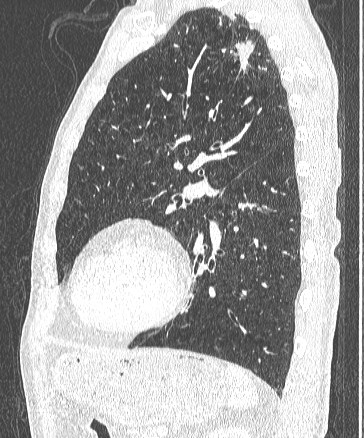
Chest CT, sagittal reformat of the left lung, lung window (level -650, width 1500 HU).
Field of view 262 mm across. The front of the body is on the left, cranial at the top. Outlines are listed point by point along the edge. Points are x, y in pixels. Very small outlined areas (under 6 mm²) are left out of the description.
Solid nodule within the upper left lung, with aerated lung around it, toward the back, about 2.5 x 1.9 cm in this plane. Its outline runs through (247, 38) (253, 40) (251, 53) (247, 57) (249, 61) (249, 66) (244, 67) (243, 69) (237, 69) (236, 66) (237, 57) (235, 55) (233, 57) (229, 57) (228, 50) (229, 49) (235, 50) (237, 48) (237, 43) (239, 40) (242, 39) (244, 40). Concerning for primary lung cancer.